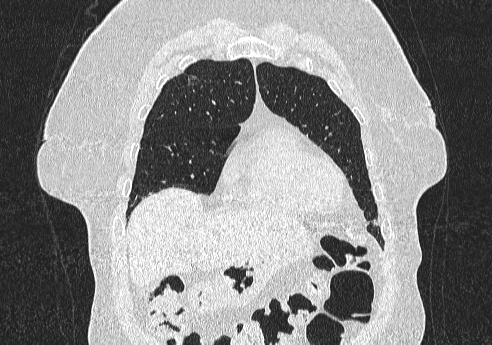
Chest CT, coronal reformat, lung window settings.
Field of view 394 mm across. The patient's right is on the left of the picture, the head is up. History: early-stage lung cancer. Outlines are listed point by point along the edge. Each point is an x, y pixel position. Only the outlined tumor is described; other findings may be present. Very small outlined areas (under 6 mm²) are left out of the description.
This plane shows a nodule in the upper right lung, surrounded by aerated lung, about 9 x 7 mm. Only the margin of the tumor lies in this plane. Its outline runs through 186,77 190,77 192,85 190,86 186,85 185,83.